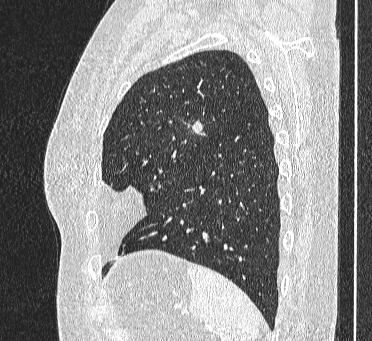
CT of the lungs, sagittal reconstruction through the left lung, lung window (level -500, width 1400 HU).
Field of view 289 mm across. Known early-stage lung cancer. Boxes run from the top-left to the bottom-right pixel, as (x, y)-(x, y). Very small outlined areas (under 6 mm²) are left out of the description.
{"findings": "This plane shows a nodule within the mid left lung, with aerated lung around it, about 16 x 9 mm. Only the margin of the tumor lies in this plane.", "position": "It lies within (193, 120)-(205, 137)."}